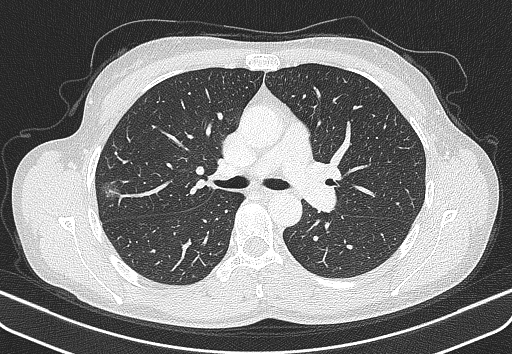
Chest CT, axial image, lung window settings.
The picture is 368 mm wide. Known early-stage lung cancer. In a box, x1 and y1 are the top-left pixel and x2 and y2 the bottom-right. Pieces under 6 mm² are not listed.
There is a nodule in the right lung, surrounded by aerated lung, measuring about 16 x 13 mm on this slice. Location on the image: x1=102 y1=180 x2=120 y2=200. This is the known early-stage lung cancer.